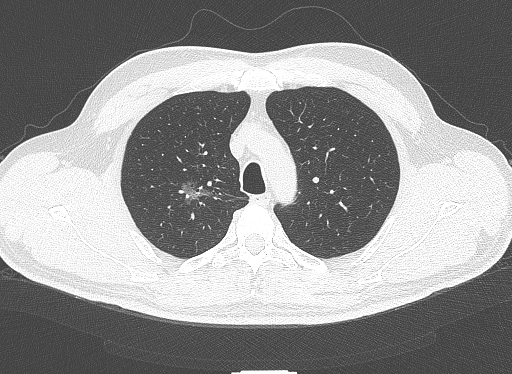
CT of the chest, axial slice, lung window settings.
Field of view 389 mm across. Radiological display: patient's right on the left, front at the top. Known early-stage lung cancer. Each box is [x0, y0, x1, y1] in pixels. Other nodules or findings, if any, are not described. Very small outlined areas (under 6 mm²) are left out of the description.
Description: There is a nodule in the upper right lung, surrounded by aerated lung, measuring about 25 by 18 mm on this slice. Position: [178, 181, 209, 204].
Impression: In keeping with the known early-stage lung cancer.